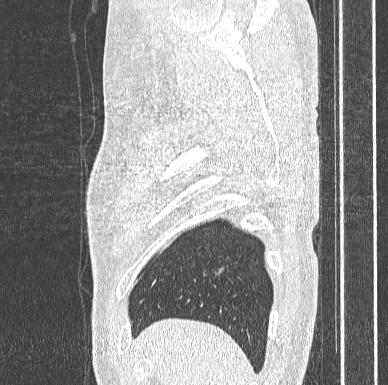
CT of the lungs, sagittal reformat of the right lung, lung window (level -600, width 1600 HU).
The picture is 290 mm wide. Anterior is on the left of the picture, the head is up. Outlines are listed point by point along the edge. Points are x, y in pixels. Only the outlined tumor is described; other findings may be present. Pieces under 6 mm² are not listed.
Nodule within the lower right lung, with aerated lung around it, about 11 by 5 mm in this plane. Its edge follows 222,265 225,265 225,269 223,269 219,274 215,274 215,271 218,271 219,267 221,267. Suspicious for primary lung cancer.